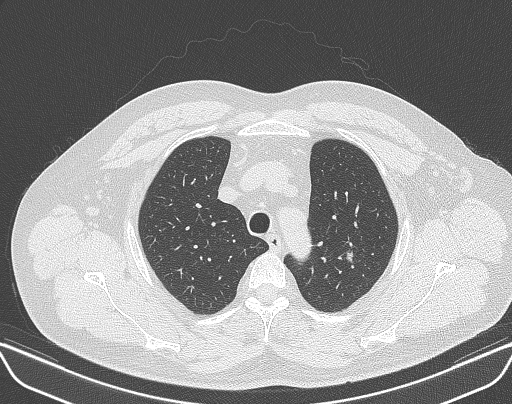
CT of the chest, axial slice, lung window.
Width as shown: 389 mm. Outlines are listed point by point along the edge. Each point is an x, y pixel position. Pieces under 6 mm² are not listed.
- Findings: This slice shows a nodule within the upper left lung, with aerated lung around it, about 8 by 7 mm. The tumor is larger on the slices above.
- Position: Its outline runs through 350,251 353,252 354,258 349,260 347,259 346,256 348,252.